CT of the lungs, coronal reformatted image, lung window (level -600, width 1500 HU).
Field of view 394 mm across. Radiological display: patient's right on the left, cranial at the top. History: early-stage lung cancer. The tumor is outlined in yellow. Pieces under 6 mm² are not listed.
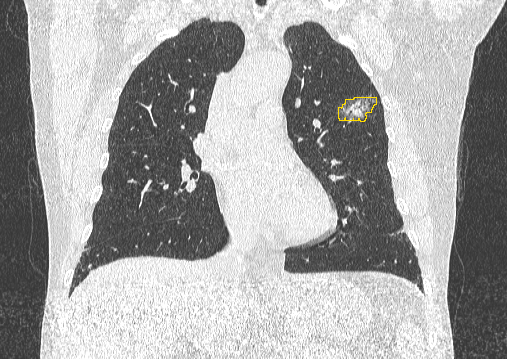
This plane shows a mass within the left lung, with aerated lung around it, about 3.2 x 2.1 cm. In keeping with the known early-stage lung cancer.